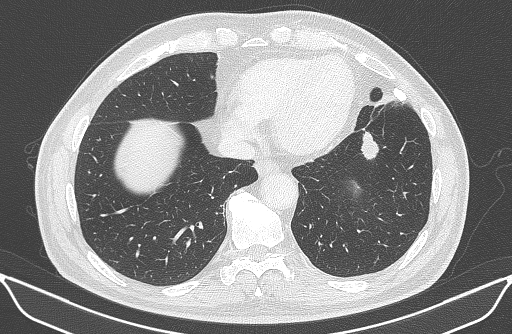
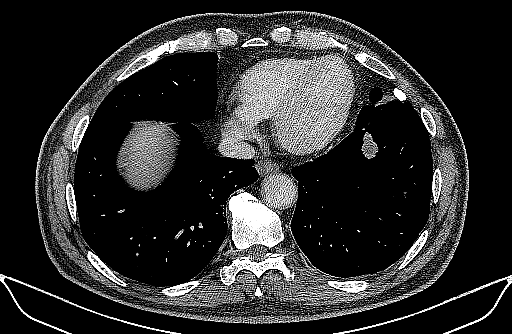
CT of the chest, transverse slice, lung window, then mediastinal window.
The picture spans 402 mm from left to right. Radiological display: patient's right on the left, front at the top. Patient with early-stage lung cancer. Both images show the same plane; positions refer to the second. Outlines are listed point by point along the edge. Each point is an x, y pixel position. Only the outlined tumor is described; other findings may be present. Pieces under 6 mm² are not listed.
On this image: This slice shows a solid nodule in the lower left lung, surrounded by aerated lung, about 22 x 13 mm. It has a median density of about 35 HU. Outline: 366,132 369,132 374,139 378,150 371,159 368,159 363,154 362,149 363,135.
IMPRESSION: This is the known early-stage lung cancer.